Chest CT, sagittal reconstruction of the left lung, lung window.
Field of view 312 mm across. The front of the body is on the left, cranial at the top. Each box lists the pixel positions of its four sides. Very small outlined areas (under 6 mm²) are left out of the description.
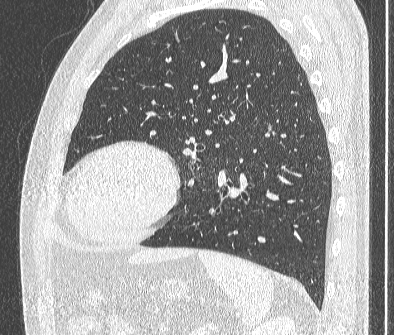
A nodule is seen in the mid left lung, surrounded by aerated lung, toward the back; it measures about 16 by 8 mm here. Its bounding box is left=267, top=121, right=276, bottom=138. Suspicious for primary lung cancer.